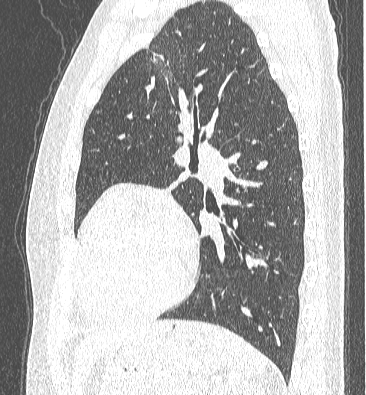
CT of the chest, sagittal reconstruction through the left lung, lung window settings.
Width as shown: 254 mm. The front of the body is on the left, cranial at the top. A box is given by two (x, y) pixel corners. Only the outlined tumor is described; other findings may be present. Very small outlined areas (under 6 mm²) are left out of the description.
FINDINGS: This plane shows a nodule in the upper left lung, surrounded by aerated lung, toward the front, about 9 by 8 mm. This plane passes near the tumor's edge. It lies within (154, 53)-(165, 62).